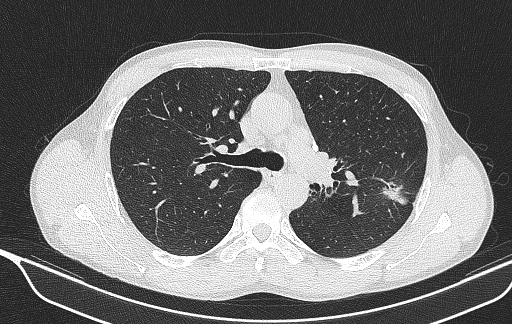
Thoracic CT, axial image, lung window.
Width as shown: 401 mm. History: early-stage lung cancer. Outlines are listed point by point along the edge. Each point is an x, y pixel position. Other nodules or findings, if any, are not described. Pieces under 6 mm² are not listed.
- Findings: This slice shows a nodule in the left lung, surrounded by aerated lung, about 2.4 x 1.7 cm.
- Position: Its outline runs through 388,180 393,182 396,185 397,184 403,185 404,189 399,194 401,196 405,197 406,199 405,203 402,204 398,201 394,200 391,201 381,192 385,188 386,181.
- Impression: This is the known early-stage lung cancer.